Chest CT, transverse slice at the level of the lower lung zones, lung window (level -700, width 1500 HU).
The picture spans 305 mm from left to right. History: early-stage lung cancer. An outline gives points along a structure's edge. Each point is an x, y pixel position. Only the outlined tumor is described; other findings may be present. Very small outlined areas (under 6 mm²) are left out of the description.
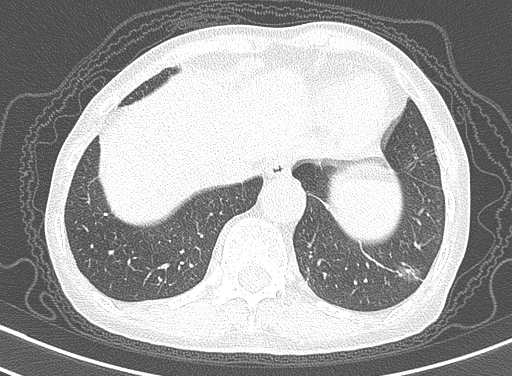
- Findings: There is a nodule within the lower left lung, with aerated lung around it, posteriorly, measuring about 13 x 10 mm on this slice.
- Position: Its outline runs through (402, 264) (410, 265) (418, 272) (416, 280) (406, 281) (397, 274) (397, 271) (400, 269).
- Impression: This is the known early-stage lung cancer.